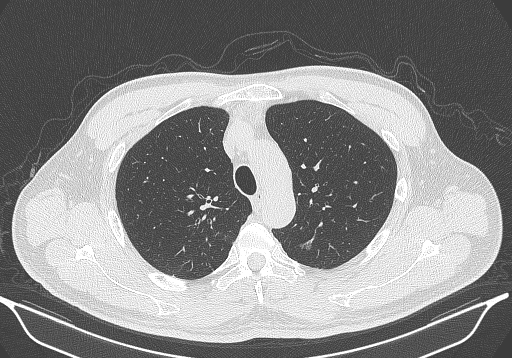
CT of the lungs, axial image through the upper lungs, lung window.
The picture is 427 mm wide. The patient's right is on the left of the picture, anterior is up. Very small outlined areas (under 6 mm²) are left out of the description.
Findings: Nodule within the upper left lung, with aerated lung around it, posteriorly, about 15 by 12 mm in this plane.
Summary: Suspicious for primary lung cancer.